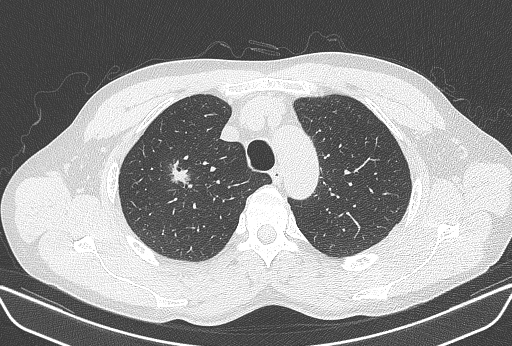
Chest CT, axial image through the upper lungs, lung window.
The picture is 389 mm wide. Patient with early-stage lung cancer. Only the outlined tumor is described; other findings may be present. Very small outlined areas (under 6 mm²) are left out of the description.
On this image: Nodule within the upper right lung, with aerated lung around it, about 22 x 15 mm in this plane.
Impression: In keeping with the known early-stage lung cancer.